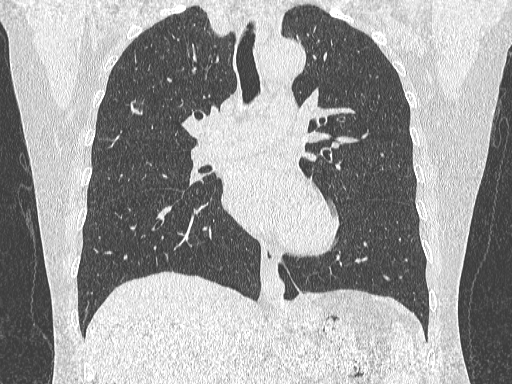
CT of the lungs, coronal reconstruction, lung window.
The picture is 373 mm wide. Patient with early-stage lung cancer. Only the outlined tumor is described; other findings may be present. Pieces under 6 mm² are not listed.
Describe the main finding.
This plane shows a ground-glass nodule within the right lung, with aerated lung around it, about 17 x 14 mm. In keeping with the known early-stage lung cancer.